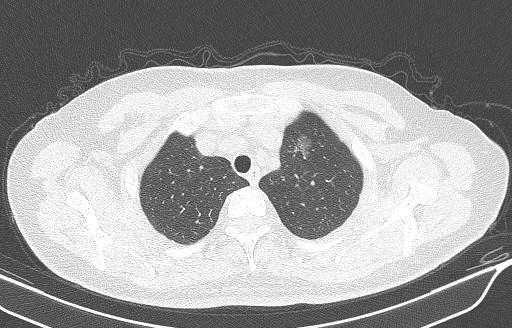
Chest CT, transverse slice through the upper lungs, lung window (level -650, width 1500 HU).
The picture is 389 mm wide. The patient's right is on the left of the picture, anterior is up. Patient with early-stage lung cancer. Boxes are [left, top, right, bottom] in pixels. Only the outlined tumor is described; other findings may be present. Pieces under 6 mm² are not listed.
Description: Nodule in the upper left lung, surrounded by aerated lung, toward the front, about 19 x 18 mm in this plane. It lies within [290, 135, 312, 158].
Impression: This is the known early-stage lung cancer.